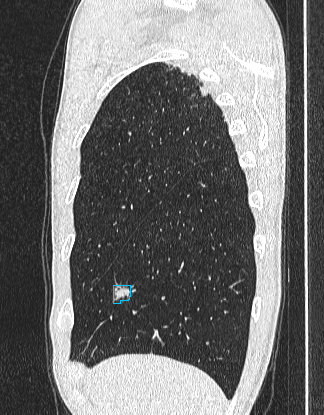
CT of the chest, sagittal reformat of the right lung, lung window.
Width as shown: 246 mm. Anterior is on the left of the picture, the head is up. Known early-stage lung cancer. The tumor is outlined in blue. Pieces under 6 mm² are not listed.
On this image: A nodule is seen within the lower right lung, with aerated lung around it; it measures about 17 by 15 mm here.
IMPRESSION: In keeping with the known early-stage lung cancer.